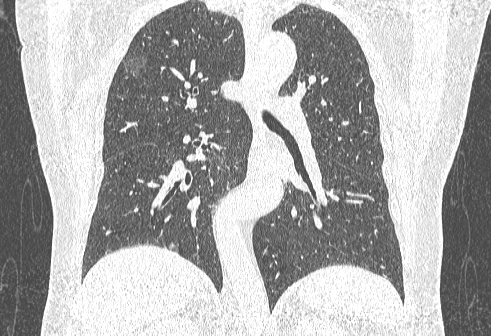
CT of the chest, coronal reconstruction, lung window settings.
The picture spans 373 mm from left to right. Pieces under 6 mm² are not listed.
Description: Ground-glass nodule in the upper right lung, surrounded by aerated lung, about 22 x 16 mm in this plane.
Conclusion: Primary lung cancer should be considered.